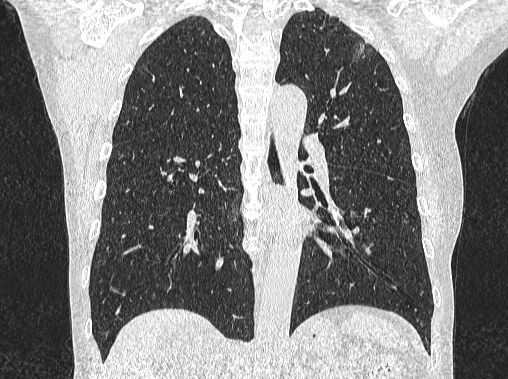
Chest CT, coronal reformat, lung window settings.
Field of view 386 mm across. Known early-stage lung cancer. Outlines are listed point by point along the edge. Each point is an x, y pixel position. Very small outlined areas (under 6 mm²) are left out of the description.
{"findings": "Nodule within the upper left lung, about 21 by 16 mm in this plane.", "position": "Its outline runs through (362, 41) (366, 42) (367, 47) (374, 47) (375, 52) (368, 55) (367, 61) (353, 62) (352, 49) (355, 49) (357, 43) (360, 43).", "impression": "In keeping with the known early-stage lung cancer."}